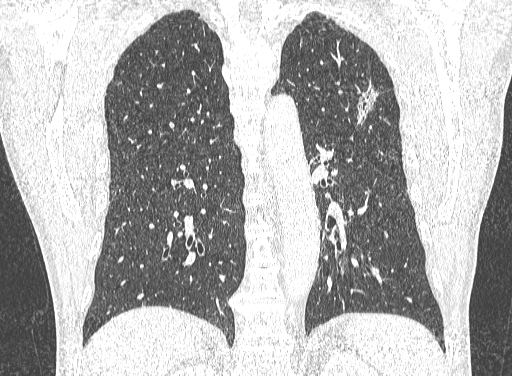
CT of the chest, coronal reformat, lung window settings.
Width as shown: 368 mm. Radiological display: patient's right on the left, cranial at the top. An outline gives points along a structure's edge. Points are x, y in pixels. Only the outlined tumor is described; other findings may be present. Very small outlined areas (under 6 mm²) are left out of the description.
- Findings: A nodule is seen within the left lung, with aerated lung around it; it measures about 2.8 x 1.5 cm here.
- Position: 367,88 372,88 374,90 377,90 378,95 373,100 372,109 367,118 366,123 357,123 356,111 358,102 360,97 362,96 363,90.
- Impression: Suspicious for primary lung cancer.